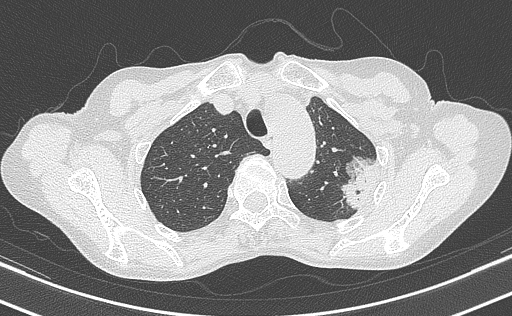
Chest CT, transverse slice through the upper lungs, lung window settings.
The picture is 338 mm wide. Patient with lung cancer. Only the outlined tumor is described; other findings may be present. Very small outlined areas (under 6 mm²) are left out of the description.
FINDINGS: Solid mass in the upper left lung, about 38 by 28 mm in this plane.
Summary: This is the known lung cancer.